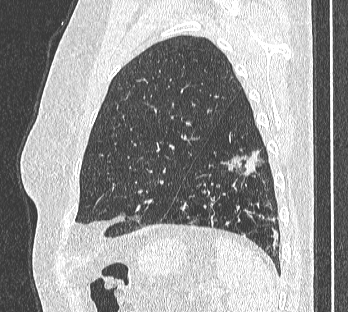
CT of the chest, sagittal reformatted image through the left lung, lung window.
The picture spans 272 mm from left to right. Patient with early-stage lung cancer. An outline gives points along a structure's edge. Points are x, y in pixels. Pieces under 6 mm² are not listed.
Description: There is a lesion within the lower left lung, with aerated lung around it, posteriorly, measuring about 3.0 x 2.3 cm on this plane. Its edge follows (256, 150) (260, 151) (262, 160) (261, 163) (258, 164) (258, 169) (256, 170) (255, 176) (251, 176) (250, 173) (243, 176) (242, 174) (237, 173) (235, 171) (229, 171) (228, 168) (229, 159) (237, 155) (248, 155) (251, 151).
Summary: In keeping with the known early-stage lung cancer.